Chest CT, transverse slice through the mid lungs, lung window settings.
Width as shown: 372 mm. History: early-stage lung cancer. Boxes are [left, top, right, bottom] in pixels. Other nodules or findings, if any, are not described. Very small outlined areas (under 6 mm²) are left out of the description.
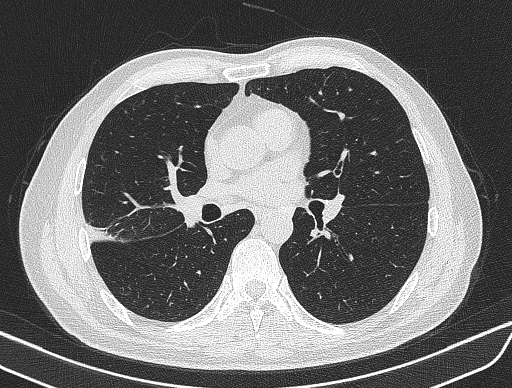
{"findings": "A nodule is seen in the mid right lung; it measures about 24 by 14 mm here.", "position": "[87, 226, 116, 246].", "impression": "In keeping with the known early-stage lung cancer."}